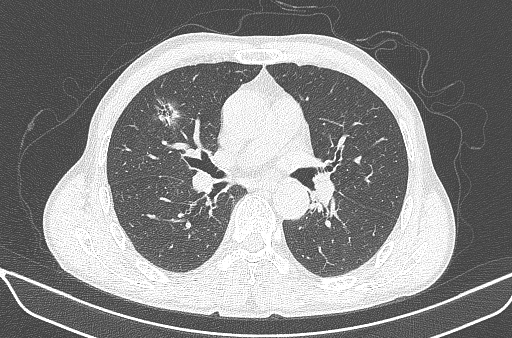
CT of the chest, transverse slice through the mid lungs, lung window settings.
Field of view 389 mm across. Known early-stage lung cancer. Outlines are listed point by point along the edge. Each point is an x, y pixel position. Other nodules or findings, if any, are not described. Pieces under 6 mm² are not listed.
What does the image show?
There is a lesion in the mid right lung, surrounded by aerated lung, toward the front, measuring about 27 by 22 mm on this slice. This is the known early-stage lung cancer.
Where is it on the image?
Its outline runs through 157,99 164,101 175,99 177,101 177,107 181,110 180,112 181,117 178,119 179,123 175,125 172,130 163,128 161,124 154,119 155,117 154,111 156,109.